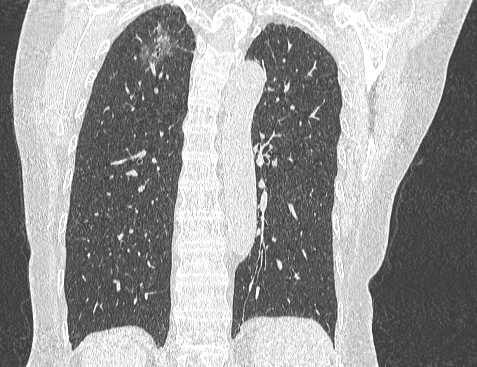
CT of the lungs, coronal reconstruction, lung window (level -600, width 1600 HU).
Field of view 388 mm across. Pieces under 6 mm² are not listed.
This plane shows a mass in the upper right lung, surrounded by aerated lung, about 36 by 31 mm. Primary lung cancer should be considered.